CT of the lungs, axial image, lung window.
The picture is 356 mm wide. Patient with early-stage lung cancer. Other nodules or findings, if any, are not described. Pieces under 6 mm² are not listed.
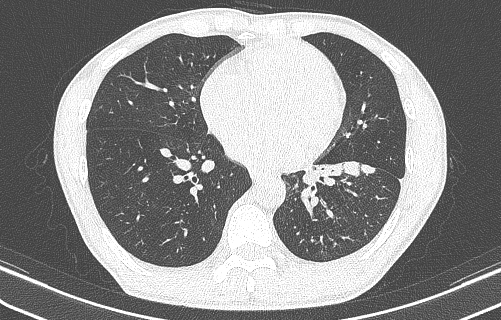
{"findings": "Lesion in the left lung, surrounded by aerated lung, about 2.9 x 1.2 cm in this plane.", "impression": "This is the known early-stage lung cancer."}